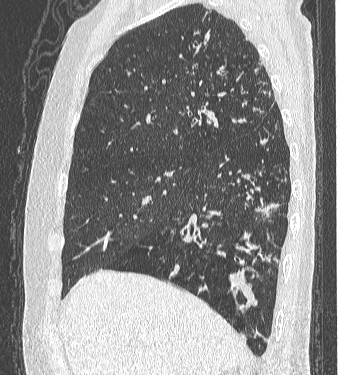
Thoracic CT, sagittal reformat through the right lung, lung window (level -600, width 1600 HU).
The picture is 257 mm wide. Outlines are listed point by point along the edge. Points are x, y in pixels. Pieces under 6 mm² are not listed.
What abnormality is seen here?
There is a nodule in the right lung, surrounded by aerated lung, posteriorly, measuring about 1.4 x 1.4 cm on this plane. Suspicious for primary lung cancer.
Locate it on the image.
Outline: 259,207 262,208 272,207 273,211 270,213 271,219 264,220 260,219 260,215 258,211.